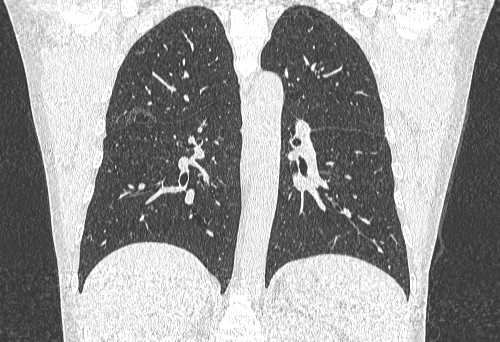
CT of the lungs, coronal reconstruction, lung window (level -600, width 1500 HU).
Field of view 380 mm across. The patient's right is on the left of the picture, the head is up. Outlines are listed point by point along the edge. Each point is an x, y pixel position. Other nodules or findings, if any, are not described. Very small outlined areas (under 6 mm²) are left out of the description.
A nodule is seen within the mid right lung, with aerated lung around it; it measures about 2.3 x 1.5 cm here. Its edge follows 136,105 140,105 142,108 149,109 149,111 153,113 155,120 154,121 145,120 142,123 141,120 126,120 128,112 131,112. Suspicious for primary lung cancer.